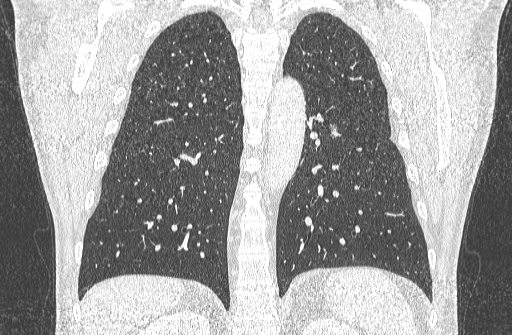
Thoracic CT, coronal reformatted image, lung window (level -600, width 1600 HU).
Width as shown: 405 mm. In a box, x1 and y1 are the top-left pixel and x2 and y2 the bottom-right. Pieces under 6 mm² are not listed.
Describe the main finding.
This plane shows a nodule within the mid left lung, with aerated lung around it, about 15 by 9 mm. Primary lung cancer should be considered.
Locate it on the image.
It lies within x1=328 y1=121 x2=338 y2=138.